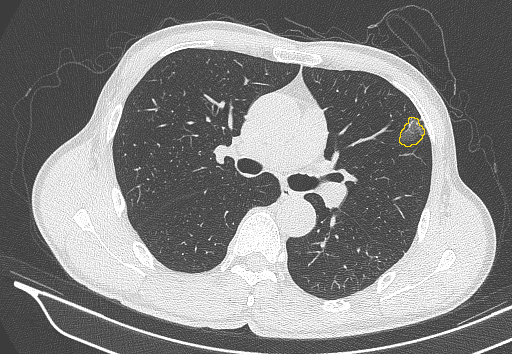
Chest CT, axial slice at the level of the middle lung zones, lung window settings.
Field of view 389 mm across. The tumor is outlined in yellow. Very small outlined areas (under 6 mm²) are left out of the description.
Findings: This slice shows a nodule within the mid left lung, with aerated lung around it, about 22 x 17 mm.
IMPRESSION: Primary lung cancer should be considered.